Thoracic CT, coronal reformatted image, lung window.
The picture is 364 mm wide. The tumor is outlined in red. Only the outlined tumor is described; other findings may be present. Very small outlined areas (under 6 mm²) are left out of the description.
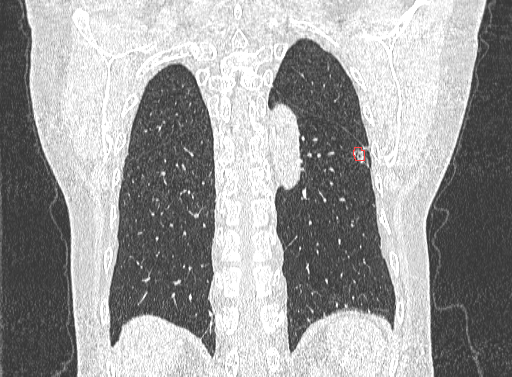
There is a nodule within the mid left lung, with aerated lung around it, measuring about 10 x 8 mm on this plane. Primary lung cancer should be considered.